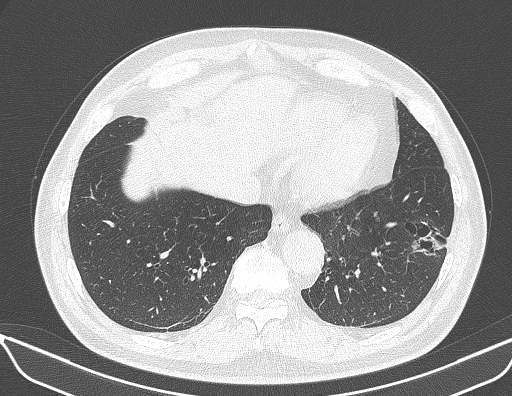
CT of the chest, axial slice at the level of the lower lung zones, lung window (level -650, width 1500 HU).
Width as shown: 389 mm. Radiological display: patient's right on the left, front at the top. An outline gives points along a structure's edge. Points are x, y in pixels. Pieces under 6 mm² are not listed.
Description: Mass in the lower left lung, surrounded by aerated lung, about 37 x 28 mm in this plane. Its outline runs through 426,216 429,216 435,223 436,228 441,230 445,235 445,243 440,251 440,257 432,258 427,254 417,251 414,252 413,249 409,247 411,238 405,231 405,226 411,219 423,219.
Summary: Primary lung cancer should be considered.